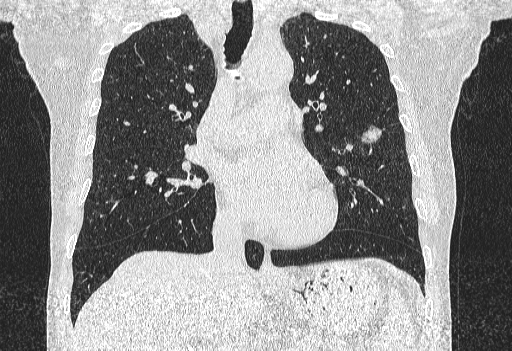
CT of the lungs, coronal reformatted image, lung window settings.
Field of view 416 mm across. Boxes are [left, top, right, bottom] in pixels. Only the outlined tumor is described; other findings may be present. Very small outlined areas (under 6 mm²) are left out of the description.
A solid nodule is seen in the mid left lung, surrounded by aerated lung; it measures about 20 by 17 mm here. It lies within [362, 123, 383, 144]. Suspicious for primary lung cancer.